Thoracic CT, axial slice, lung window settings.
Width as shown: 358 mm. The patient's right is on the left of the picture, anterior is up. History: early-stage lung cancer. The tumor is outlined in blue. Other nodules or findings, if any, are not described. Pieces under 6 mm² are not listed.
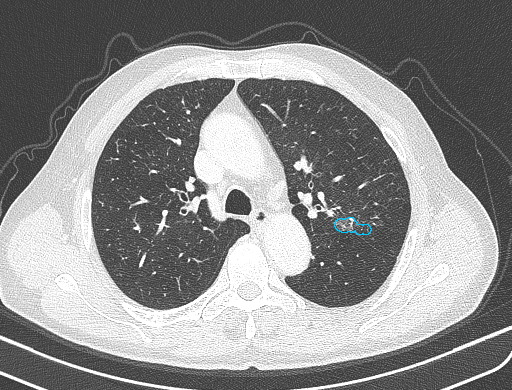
- Findings: This slice shows a lesion in the left lung, surrounded by aerated lung, about 25 x 11 mm. This slice lies near the lower end of the tumor.